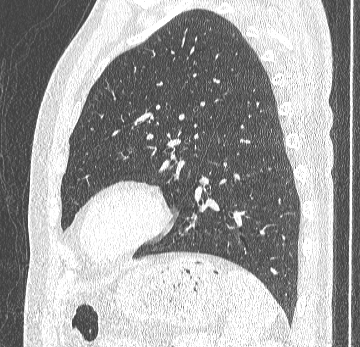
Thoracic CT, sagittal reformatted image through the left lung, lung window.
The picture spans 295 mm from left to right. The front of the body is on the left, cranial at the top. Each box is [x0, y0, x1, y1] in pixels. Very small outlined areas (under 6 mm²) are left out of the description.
There is a nodule within the mid left lung, with aerated lung around it, toward the front, measuring about 1.5 x 1.1 cm on this plane. Location on the image: [118, 146, 134, 161]. Concerning for primary lung cancer.